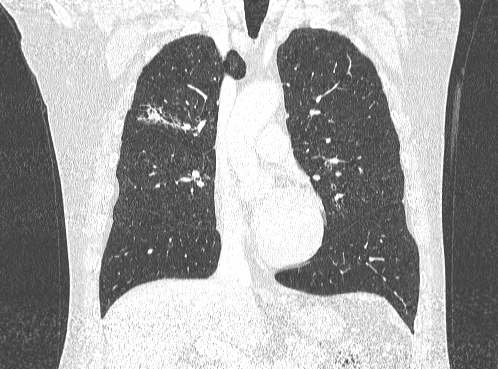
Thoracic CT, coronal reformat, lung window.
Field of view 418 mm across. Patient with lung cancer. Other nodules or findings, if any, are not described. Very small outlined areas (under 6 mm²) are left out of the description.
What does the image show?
Mass within the right lung, with aerated lung around it, about 42 x 24 mm in this plane. This is the known lung cancer.